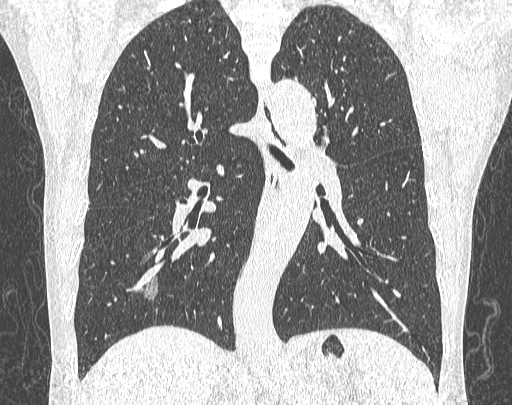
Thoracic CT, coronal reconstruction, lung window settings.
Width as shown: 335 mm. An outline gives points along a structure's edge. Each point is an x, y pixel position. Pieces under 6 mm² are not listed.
On this image: There is a nodule within the lower right lung, with aerated lung around it, measuring about 20 by 18 mm on this plane. Its edge follows 143,274 157,275 159,292 157,296 154,297 152,302 148,302 143,294 134,291 136,281 140,280.
Conclusion: Concerning for primary lung cancer.